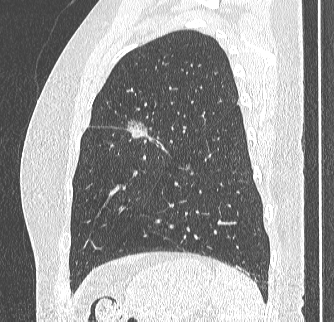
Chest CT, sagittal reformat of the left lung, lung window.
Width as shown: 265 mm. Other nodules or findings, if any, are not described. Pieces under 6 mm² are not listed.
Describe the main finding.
Lesion in the mid left lung, surrounded by aerated lung, about 2.2 x 1.6 cm in this plane. Concerning for primary lung cancer.